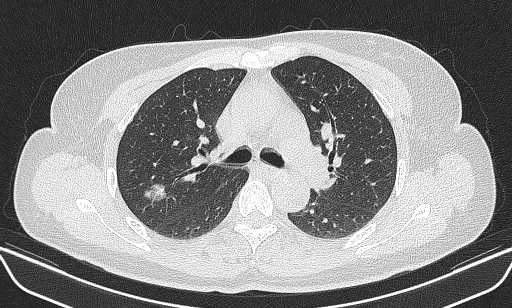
CT of the lungs, axial slice, lung window.
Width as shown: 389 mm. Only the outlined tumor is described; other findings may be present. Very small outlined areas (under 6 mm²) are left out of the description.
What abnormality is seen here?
Nodule within the mid right lung, with aerated lung around it, posteriorly, about 1.8 x 1.4 cm in this plane. Concerning for primary lung cancer.